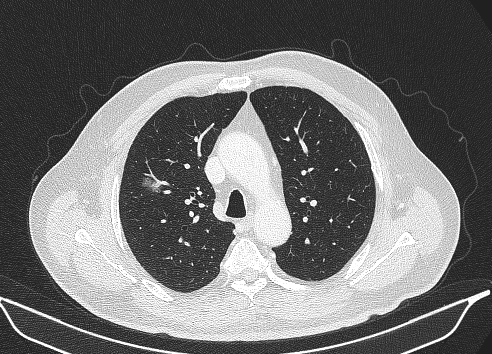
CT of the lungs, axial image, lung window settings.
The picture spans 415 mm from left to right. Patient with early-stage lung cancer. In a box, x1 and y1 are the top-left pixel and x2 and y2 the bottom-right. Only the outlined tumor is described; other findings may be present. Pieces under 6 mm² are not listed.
Description: This slice shows a nodule in the right lung, surrounded by aerated lung, about 19 x 14 mm. Position: x1=142 y1=177 x2=163 y2=195.
Conclusion: This is the known early-stage lung cancer.